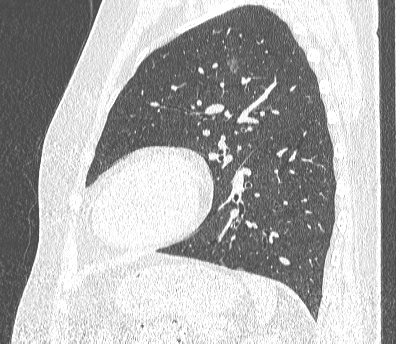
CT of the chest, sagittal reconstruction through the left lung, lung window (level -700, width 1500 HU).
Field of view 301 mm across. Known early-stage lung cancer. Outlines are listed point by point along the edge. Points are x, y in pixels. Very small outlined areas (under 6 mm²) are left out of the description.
On this image: A nodule is seen in the upper left lung, surrounded by aerated lung; it measures about 11 x 11 mm here. This plane passes near the tumor's edge. Its edge follows 229,58 241,59 241,62 237,64 235,70 229,64.